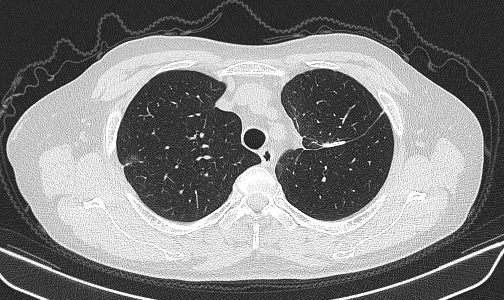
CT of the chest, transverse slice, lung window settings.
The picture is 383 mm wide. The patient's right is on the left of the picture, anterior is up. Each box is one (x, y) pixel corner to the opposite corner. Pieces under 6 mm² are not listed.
Findings: Two separate areas of tumor are outlined on this slice. The tumor lies within the upper right lung. Part 1 measures about 2.3 x 1.9 cm. Part 2 measures about 6 x 6 mm. Part 1. Its bounding box is (122, 155) to (144, 182). Part 2. It lies within (145, 163) to (151, 170).
Conclusion: Concerning for primary lung cancer.